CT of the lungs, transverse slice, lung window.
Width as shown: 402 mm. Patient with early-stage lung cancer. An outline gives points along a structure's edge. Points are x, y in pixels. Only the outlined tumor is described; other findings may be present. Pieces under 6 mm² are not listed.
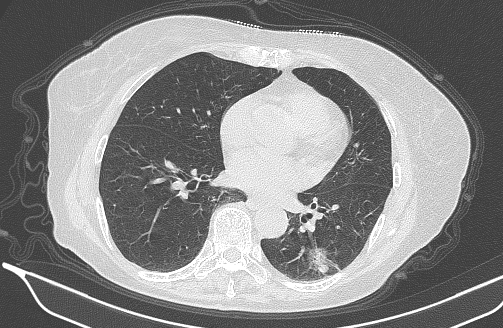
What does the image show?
There is a nodule in the left lung, surrounded by aerated lung, posteriorly, measuring about 23 by 18 mm on this slice. In keeping with the known early-stage lung cancer.
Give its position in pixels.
Its outline runs through (320, 247) (324, 249) (326, 254) (326, 259) (330, 264) (327, 271) (324, 273) (320, 272) (319, 270) (315, 268) (314, 269) (311, 268) (307, 261) (309, 257) (308, 255) (311, 249) (313, 248) (316, 249).